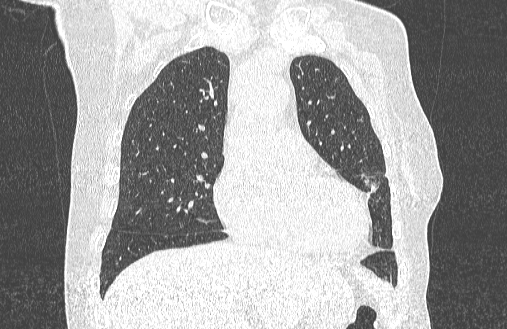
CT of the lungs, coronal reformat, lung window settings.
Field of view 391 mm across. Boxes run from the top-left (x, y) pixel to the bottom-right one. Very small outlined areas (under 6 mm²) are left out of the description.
- Findings: Two separate areas of tumor are outlined on this plane. The tumor lies within the left lung, with aerated lung around it. Part 1 measures about 10 by 5 mm. Part 2 measures about 5 x 4 mm. This plane passes near the tumor's edge.
- Position: Part 1. Its bounding box is (371, 180) to (376, 191). Part 2. Its bounding box is (365, 178) to (368, 183).